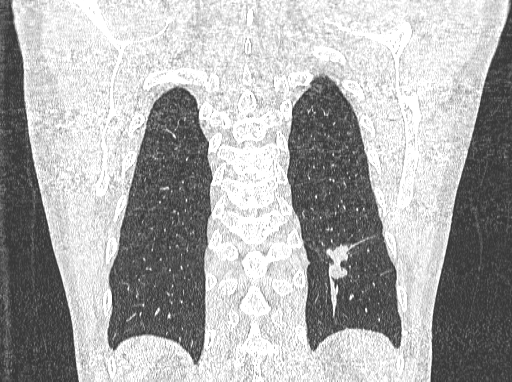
Chest CT, coronal reconstruction, lung window.
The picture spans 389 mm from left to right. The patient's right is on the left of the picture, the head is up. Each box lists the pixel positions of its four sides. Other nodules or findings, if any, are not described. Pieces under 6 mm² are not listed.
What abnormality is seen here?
A solid nodule is seen in the lower left lung, surrounded by aerated lung; it measures about 28 by 23 mm here. Suspicious for primary lung cancer.
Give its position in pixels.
Position: left=326, top=246, right=348, bottom=277.